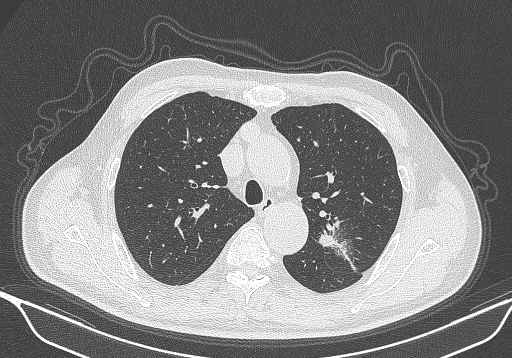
Chest CT, axial image at the level of the upper lung zones, lung window settings.
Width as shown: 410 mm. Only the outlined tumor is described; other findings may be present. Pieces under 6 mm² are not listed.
- Findings: A mass is seen within the upper left lung, with aerated lung around it, posteriorly; it measures about 34 by 28 mm here.
- Impression: Concerning for primary lung cancer.